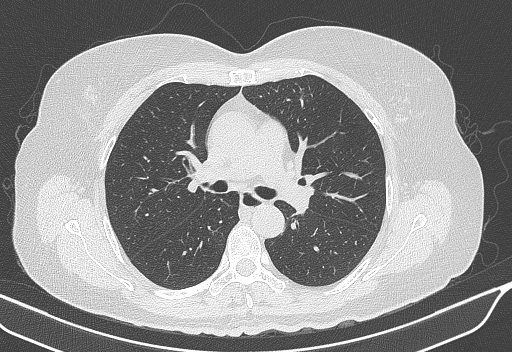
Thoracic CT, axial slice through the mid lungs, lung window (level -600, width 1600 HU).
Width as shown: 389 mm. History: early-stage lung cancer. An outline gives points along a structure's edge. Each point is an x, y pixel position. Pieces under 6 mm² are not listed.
On this image: This slice shows a nodule within the mid left lung, with aerated lung around it, toward the front, about 11 x 9 mm. Its edge follows (300, 91) (306, 91) (308, 95) (308, 98) (302, 103) (299, 101).
Summary: This is the known early-stage lung cancer.